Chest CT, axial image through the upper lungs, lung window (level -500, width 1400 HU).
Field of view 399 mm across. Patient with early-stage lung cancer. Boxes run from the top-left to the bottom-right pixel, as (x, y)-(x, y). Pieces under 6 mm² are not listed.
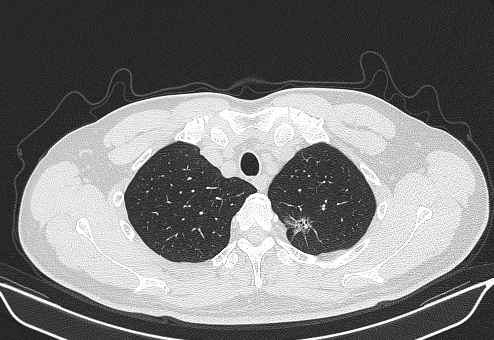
A nodule is seen within the upper left lung; it measures about 2.4 x 1.8 cm here. It lies within (285, 215)-(312, 235). This is the known early-stage lung cancer.